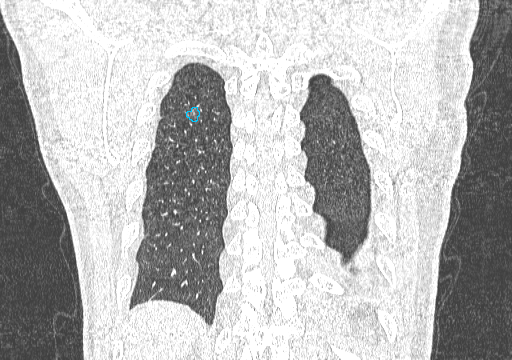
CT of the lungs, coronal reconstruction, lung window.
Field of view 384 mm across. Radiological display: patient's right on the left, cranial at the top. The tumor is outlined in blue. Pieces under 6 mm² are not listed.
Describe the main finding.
A nodule is seen within the right lung, with aerated lung around it; it measures about 10 by 9 mm here. Concerning for primary lung cancer.